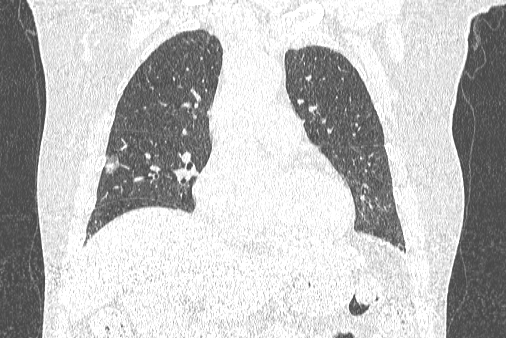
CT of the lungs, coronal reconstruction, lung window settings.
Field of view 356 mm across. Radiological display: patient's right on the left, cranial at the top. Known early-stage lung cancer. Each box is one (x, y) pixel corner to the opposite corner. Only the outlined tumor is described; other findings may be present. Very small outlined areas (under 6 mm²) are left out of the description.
Description: This plane shows a nodule within the right lung, about 16 x 13 mm. Its bounding box is (105, 154) to (121, 175).
Impression: This is the known early-stage lung cancer.